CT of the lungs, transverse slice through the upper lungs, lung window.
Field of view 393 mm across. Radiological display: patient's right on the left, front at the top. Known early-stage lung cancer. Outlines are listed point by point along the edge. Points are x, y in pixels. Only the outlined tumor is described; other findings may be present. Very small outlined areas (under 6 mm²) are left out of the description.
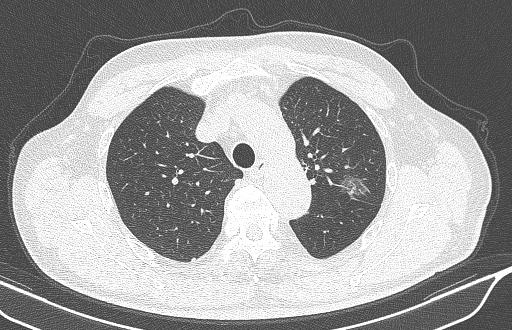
{"findings": "There is a nodule within the upper left lung, with aerated lung around it, measuring about 22 by 20 mm on this slice.", "position": "Its edge follows 347,173 348,176 352,177 354,176 354,174 356,177 360,179 365,186 368,187 366,188 366,191 364,194 360,197 357,196 353,198 347,195 343,190 340,189 340,185 344,183 342,179.", "impression": "In keeping with the known early-stage lung cancer."}